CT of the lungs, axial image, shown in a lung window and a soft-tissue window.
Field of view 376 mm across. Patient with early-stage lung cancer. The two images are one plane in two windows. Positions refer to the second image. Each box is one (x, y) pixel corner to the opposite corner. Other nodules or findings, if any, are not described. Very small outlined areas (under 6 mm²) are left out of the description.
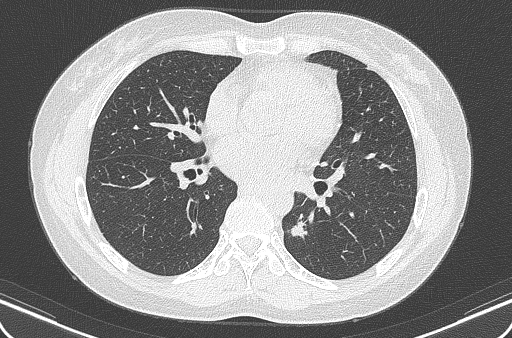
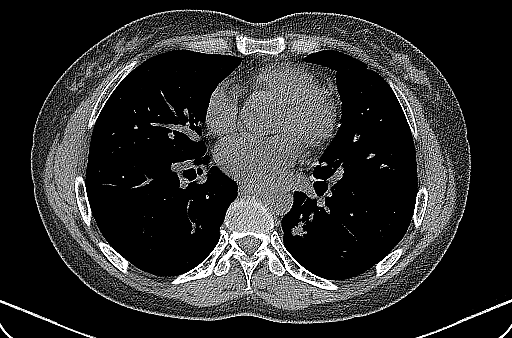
On this image: There is a solid nodule in the left lung, toward the back, measuring about 14 by 12 mm on this slice. Position: (291, 221) to (306, 236).
Conclusion: This is the known early-stage lung cancer.